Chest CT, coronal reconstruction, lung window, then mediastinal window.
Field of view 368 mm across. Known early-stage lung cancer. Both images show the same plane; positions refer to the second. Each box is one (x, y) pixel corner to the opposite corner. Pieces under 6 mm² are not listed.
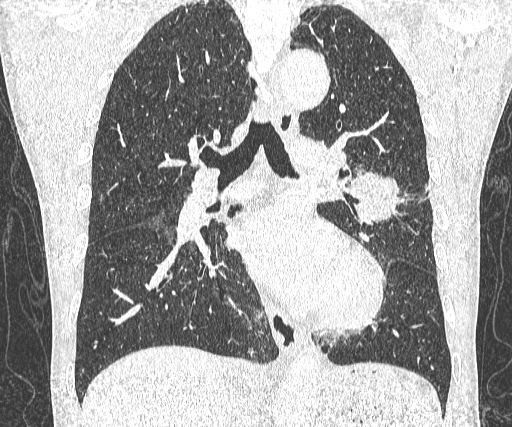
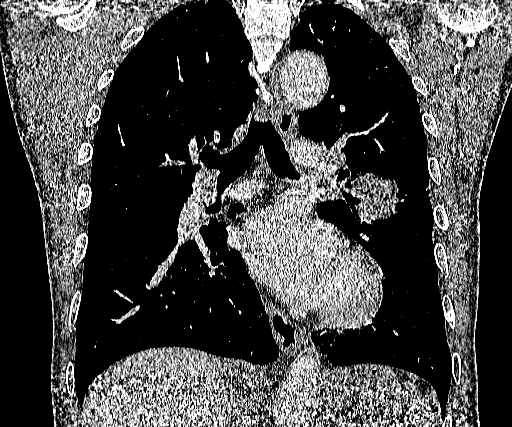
Solid mass in the mid left lung, about 40 by 36 mm in this plane. It has a median density of about 30 HU. Its bounding box is (348, 173) to (398, 222). This is the known early-stage lung cancer.